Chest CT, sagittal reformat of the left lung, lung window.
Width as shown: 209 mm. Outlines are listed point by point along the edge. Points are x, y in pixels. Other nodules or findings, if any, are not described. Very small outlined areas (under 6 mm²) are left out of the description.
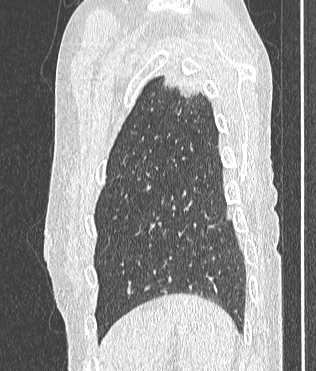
Mass in the upper left lung, about 36 x 20 mm in this plane. This plane passes near the tumor's edge. Its edge follows 171,61 180,62 183,76 200,80 200,85 203,86 207,92 210,92 210,96 202,97 196,94 193,99 187,99 184,94 180,94 169,87 162,73 166,71 170,76 173,75 175,68 171,66.